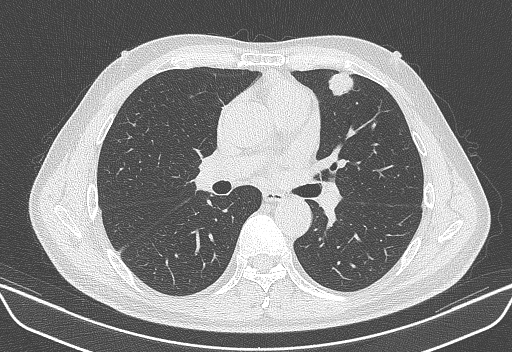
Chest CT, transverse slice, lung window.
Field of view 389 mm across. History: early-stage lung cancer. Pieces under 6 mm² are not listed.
Findings: There is a solid nodule in the mid left lung, anteriorly, measuring about 22 x 20 mm on this slice.
Impression: In keeping with the known early-stage lung cancer.